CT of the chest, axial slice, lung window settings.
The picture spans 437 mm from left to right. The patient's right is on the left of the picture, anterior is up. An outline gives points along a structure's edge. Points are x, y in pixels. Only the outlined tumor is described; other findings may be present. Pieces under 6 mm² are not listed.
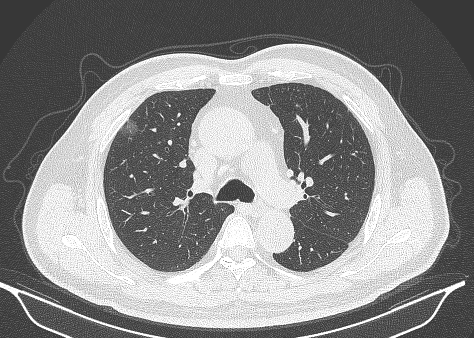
Findings: This slice shows a nodule within the right lung, toward the front, about 2.0 x 1.5 cm. Its outline runs through 128,120 135,122 137,129 136,130 136,135 134,137 128,138 125,140 122,137 121,134 123,127 126,121.
Impression: Suspicious for primary lung cancer.